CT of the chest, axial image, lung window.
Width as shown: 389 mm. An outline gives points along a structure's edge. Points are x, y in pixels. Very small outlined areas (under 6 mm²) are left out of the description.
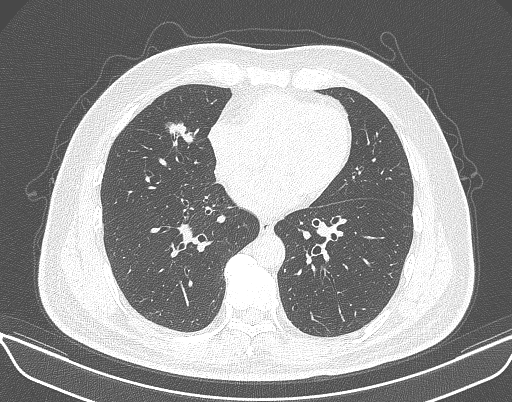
FINDINGS: There is a nodule within the right lung, with aerated lung around it, anteriorly, measuring about 25 by 19 mm on this slice. Outline: 170,122 173,123 180,122 182,123 183,127 186,130 190,132 193,131 195,135 191,141 188,142 185,139 179,145 173,144 171,142 172,140 168,136 170,132 165,127 166,124.
IMPRESSION: Concerning for primary lung cancer.